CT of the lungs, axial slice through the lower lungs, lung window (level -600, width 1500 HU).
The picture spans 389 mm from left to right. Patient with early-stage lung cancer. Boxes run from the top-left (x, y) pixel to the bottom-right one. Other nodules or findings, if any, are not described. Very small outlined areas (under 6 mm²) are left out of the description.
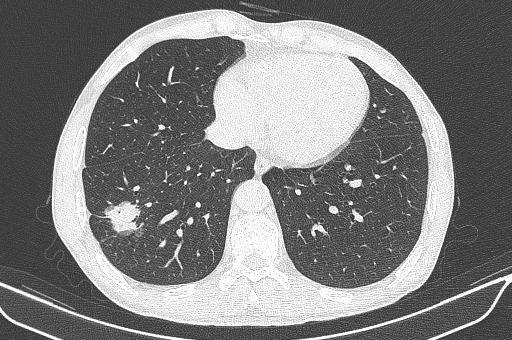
Solid mass in the lower right lung, surrounded by aerated lung, posteriorly, about 33 x 26 mm in this plane. Position: (105, 201) to (144, 235). This is the known early-stage lung cancer.